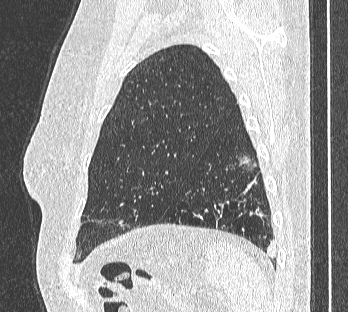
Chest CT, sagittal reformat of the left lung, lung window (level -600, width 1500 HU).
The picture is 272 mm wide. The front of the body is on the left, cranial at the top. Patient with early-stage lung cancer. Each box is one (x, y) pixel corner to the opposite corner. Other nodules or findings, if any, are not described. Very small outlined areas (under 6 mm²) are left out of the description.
FINDINGS: This plane shows a lesion within the lower left lung, posteriorly, about 20 by 16 mm. Location on the image: (234, 155) to (257, 174).
Impression: This is the known early-stage lung cancer.